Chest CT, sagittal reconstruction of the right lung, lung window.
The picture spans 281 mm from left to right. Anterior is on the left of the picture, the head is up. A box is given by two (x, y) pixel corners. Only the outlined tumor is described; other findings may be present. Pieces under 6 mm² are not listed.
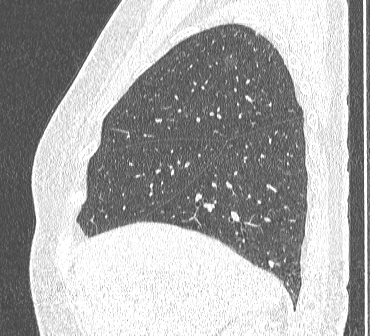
Findings: There is a nodule in the upper right lung, surrounded by aerated lung, measuring about 14 x 12 mm on this plane. This plane passes near the tumor's edge. Its bounding box is (224, 53)-(239, 69).